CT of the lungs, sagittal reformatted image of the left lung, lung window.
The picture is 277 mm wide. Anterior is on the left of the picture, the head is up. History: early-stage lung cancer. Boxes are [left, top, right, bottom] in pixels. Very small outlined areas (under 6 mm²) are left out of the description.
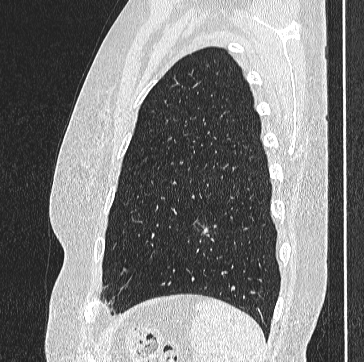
Nodule within the lower left lung, with aerated lung around it, about 7 by 5 mm in this plane. Only the margin of the tumor lies in this plane. Location on the image: [201, 228, 207, 235].